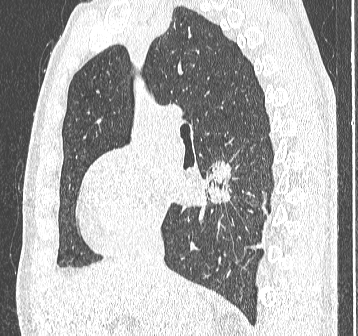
Chest CT, sagittal reconstruction through the right lung, lung window.
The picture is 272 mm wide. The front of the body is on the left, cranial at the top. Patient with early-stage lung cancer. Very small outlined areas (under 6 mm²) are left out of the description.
- Findings: There is a nodule within the right lung, measuring about 3.9 x 2.4 cm on this plane.
- Impression: In keeping with the known early-stage lung cancer.